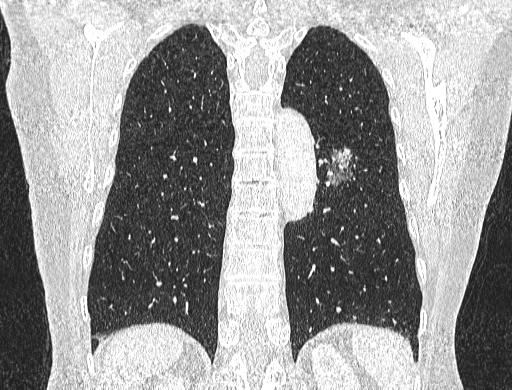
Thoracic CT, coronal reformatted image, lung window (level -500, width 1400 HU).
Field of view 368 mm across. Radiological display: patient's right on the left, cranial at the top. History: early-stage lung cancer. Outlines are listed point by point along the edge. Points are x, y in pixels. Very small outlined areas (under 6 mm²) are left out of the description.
There is a nodule within the mid left lung, with aerated lung around it, measuring about 31 x 22 mm on this plane. Outline: 336,147 339,147 340,149 343,150 345,147 350,147 353,153 353,156 349,163 353,178 346,185 340,184 333,185 328,178 327,168 329,165 329,159 332,156 332,152. This is the known early-stage lung cancer.